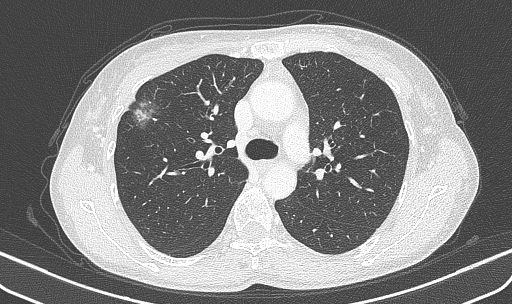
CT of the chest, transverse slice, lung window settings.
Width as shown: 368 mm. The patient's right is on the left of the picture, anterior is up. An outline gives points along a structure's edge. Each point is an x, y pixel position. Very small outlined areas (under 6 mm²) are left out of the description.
- Findings: This slice shows a nodule within the right lung, with aerated lung around it, anteriorly, about 2.4 x 1.7 cm.
- Position: Its edge follows (140, 100) (154, 101) (157, 112) (156, 116) (152, 119) (151, 123) (142, 125) (140, 128) (137, 128) (134, 127) (133, 124) (135, 116) (134, 111) (139, 106).
- Impression: Suspicious for primary lung cancer.